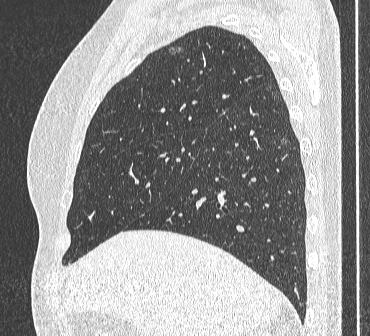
CT of the lungs, sagittal reformat through the right lung, lung window settings.
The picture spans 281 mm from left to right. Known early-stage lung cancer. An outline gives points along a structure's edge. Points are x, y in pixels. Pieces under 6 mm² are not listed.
On this image: A nodule is seen in the upper right lung, surrounded by aerated lung; it measures about 11 x 10 mm here. Its outline runs through 170,45 182,46 182,52 175,54 170,53.
IMPRESSION: In keeping with the known early-stage lung cancer.